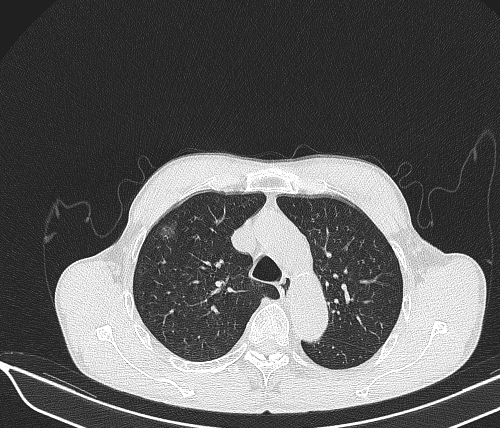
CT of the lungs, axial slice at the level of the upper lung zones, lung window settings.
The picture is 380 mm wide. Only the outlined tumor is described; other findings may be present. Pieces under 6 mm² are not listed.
- Findings: This slice shows a ground-glass nodule within the upper right lung, with aerated lung around it, toward the front, about 1.5 x 1.4 cm.
- Impression: Primary lung cancer should be considered.